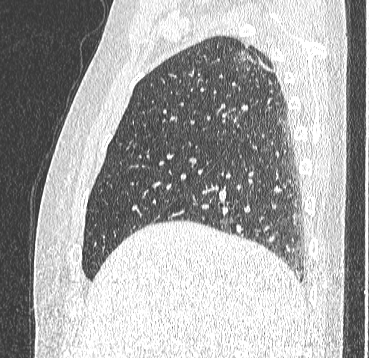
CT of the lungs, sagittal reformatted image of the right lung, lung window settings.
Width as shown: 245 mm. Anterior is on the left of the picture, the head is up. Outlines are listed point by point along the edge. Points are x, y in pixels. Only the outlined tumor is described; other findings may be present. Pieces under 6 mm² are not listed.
{"findings": "The outlined tumor is cut in two separate parts on this plane. The tumor lies within the upper right lung, with aerated lung around it, toward the back. Part 1 measures about 4 x 4 mm. Part 2 measures about 4 by 4 mm. This plane passes near the tumor's edge.", "position": "Part 1. Its edge follows (260, 63) (263, 63) (263, 67) (260, 67). Part 2. Outline: (252, 59) (255, 59) (255, 62) (252, 62)."}